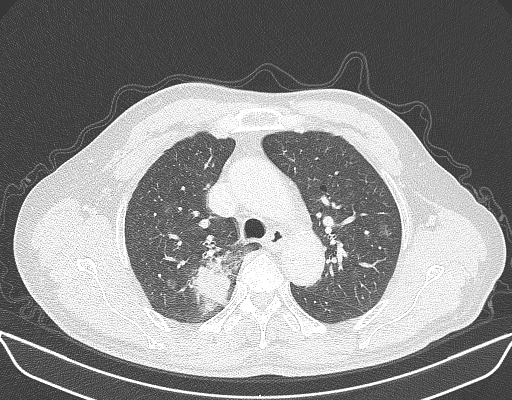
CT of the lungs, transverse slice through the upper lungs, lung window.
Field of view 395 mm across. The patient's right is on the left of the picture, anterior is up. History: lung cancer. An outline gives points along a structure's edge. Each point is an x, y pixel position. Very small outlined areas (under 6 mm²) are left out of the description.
FINDINGS: This slice shows a solid mass in the upper right lung, toward the back, about 48 x 34 mm. Outline: 213,247 223,248 227,251 230,257 231,294 228,299 218,305 206,306 202,304 192,292 193,274 195,271 194,266 197,262 202,261 206,264 207,263 208,260 205,255 205,252 207,249.
IMPRESSION: This is the known lung cancer.